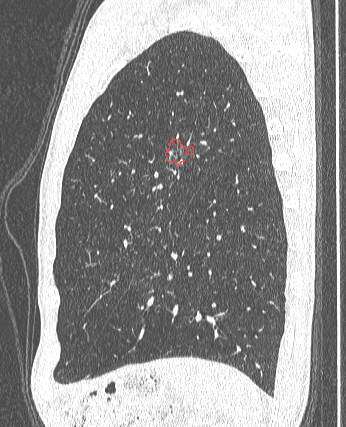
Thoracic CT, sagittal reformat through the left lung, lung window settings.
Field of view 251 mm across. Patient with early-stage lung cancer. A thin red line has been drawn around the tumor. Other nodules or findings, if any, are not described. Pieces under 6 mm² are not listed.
Description: Two separate areas of tumor are outlined on this plane. The tumor lies in the mid left lung, surrounded by aerated lung. Part 1 measures about 18 x 15 mm. Part 2 measures about 6 x 5 mm.
Conclusion: In keeping with the known early-stage lung cancer.